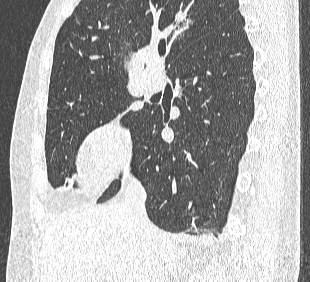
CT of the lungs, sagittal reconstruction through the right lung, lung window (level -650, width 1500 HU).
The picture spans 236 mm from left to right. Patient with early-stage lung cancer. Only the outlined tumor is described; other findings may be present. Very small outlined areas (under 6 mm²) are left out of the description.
{"findings": "This plane shows a mass within the right lung, about 36 x 21 mm.", "impression": "This is the known early-stage lung cancer."}